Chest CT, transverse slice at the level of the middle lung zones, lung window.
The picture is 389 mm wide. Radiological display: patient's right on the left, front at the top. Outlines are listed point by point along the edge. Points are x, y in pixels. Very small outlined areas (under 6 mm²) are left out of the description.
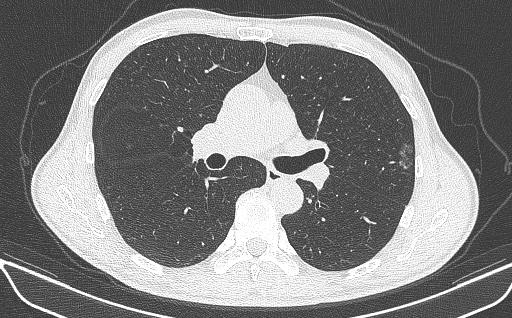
FINDINGS: Nodule in the mid left lung, about 18 x 12 mm in this plane. Outline: (399, 151) (401, 155) (401, 165) (404, 168) (408, 165) (408, 154) (411, 156) (415, 162) (415, 166) (412, 170) (405, 172) (401, 168) (400, 166) (401, 161) (399, 159) (400, 155).
Summary: Primary lung cancer should be considered.